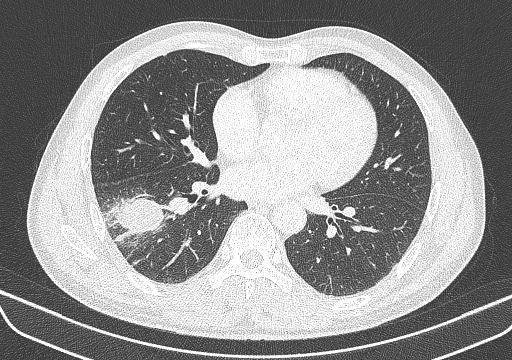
CT of the chest, axial image, lung window (level -600, width 1500 HU).
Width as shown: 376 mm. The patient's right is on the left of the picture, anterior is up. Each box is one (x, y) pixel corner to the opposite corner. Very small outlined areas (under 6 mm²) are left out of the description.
On this image: Solid mass within the right lung, about 3.8 x 2.7 cm in this plane. Position: (114, 197) to (163, 232).
Impression: Concerning for primary lung cancer.